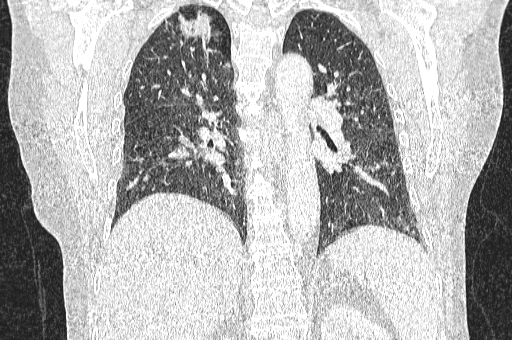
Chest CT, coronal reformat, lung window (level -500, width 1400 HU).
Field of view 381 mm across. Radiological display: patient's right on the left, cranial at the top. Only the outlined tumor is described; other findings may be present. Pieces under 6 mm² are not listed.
On this image: A lesion is seen in the upper right lung; it measures about 27 x 18 mm here.
IMPRESSION: Concerning for primary lung cancer.